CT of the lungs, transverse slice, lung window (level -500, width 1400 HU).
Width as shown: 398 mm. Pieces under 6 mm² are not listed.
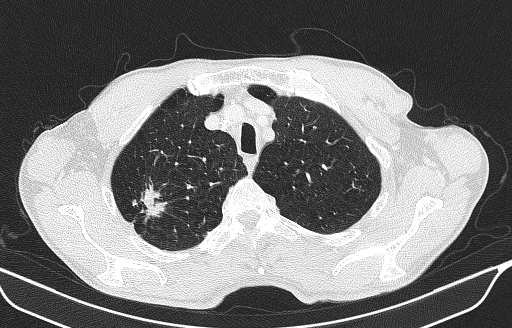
Solid nodule within the upper right lung, with aerated lung around it, about 25 by 22 mm in this plane. Suspicious for primary lung cancer.